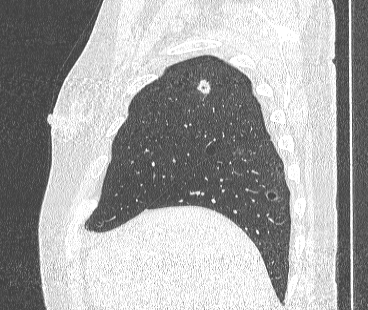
Thoracic CT, sagittal reformatted image of the right lung, lung window settings.
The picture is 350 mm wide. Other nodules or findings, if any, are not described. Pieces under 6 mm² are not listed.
FINDINGS: Solid nodule within the right lung, with aerated lung around it, about 1.8 x 1.6 cm in this plane.
Impression: Suspicious for primary lung cancer.